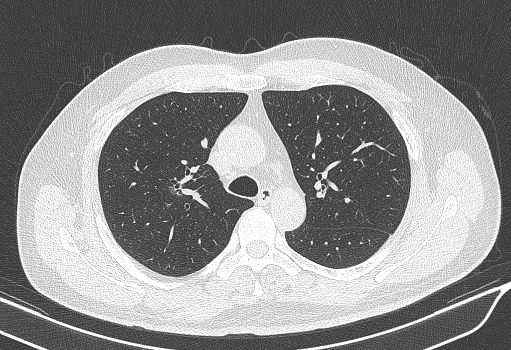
CT of the chest, transverse slice, lung window (level -600, width 1500 HU).
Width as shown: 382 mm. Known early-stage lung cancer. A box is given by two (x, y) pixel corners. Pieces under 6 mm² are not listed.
A nodule is seen within the right lung, with aerated lung around it; it measures about 14 x 13 mm here. Location on the image: (168, 181)-(185, 197). In keeping with the known early-stage lung cancer.